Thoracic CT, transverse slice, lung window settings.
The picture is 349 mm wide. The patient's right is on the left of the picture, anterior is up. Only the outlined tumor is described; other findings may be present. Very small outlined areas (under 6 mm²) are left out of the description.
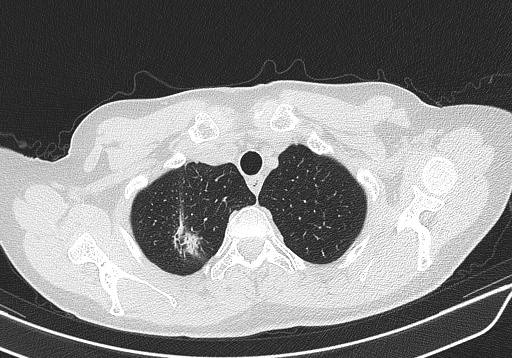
Description: Nodule within the upper right lung, with aerated lung around it, toward the back, about 1.8 x 1.6 cm in this plane.
Conclusion: Suspicious for primary lung cancer.